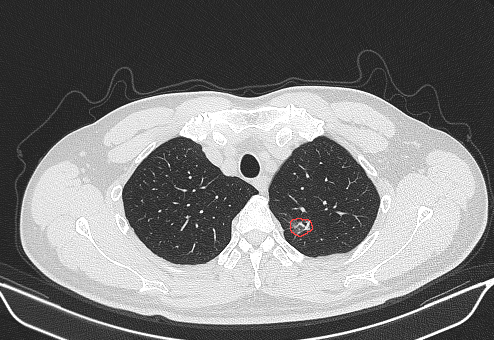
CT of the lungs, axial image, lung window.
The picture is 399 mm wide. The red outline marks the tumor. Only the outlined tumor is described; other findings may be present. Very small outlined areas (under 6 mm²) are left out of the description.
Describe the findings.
Nodule in the upper left lung, toward the back, about 18 by 14 mm in this plane. Concerning for primary lung cancer.